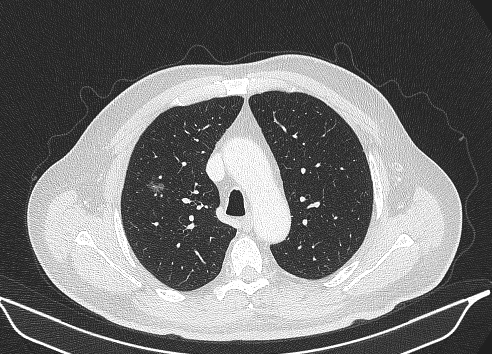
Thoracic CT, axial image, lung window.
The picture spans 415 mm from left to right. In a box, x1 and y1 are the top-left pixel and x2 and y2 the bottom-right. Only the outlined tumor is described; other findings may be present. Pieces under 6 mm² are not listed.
Description: A nodule is seen in the right lung, surrounded by aerated lung; it measures about 15 by 11 mm here. Location on the image: x1=148 y1=182 x2=164 y2=193.
IMPRESSION: Concerning for primary lung cancer.